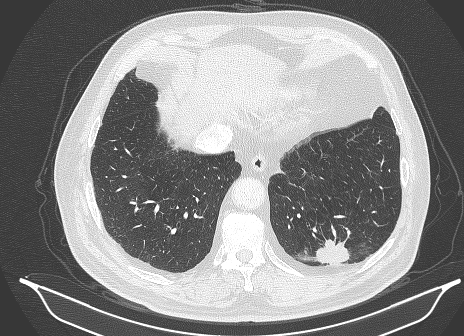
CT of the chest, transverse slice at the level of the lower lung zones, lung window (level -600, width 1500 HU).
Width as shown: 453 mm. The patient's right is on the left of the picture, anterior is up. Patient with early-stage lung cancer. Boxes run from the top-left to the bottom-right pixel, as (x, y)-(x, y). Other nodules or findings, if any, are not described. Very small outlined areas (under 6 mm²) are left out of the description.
On this image: A solid mass is seen within the lower left lung, posteriorly; it measures about 33 x 28 mm here. Location on the image: (316, 240)-(348, 264).
IMPRESSION: In keeping with the known early-stage lung cancer.